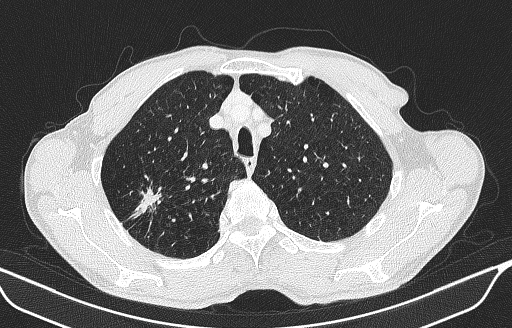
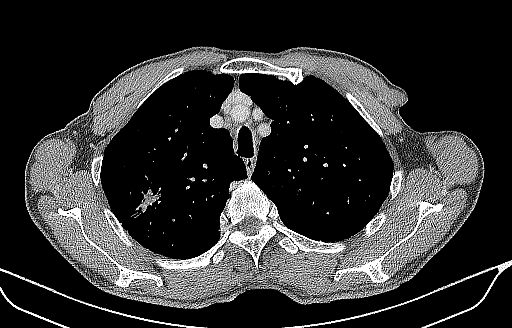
Thoracic CT, axial slice through the upper lungs, lung window, then mediastinal window.
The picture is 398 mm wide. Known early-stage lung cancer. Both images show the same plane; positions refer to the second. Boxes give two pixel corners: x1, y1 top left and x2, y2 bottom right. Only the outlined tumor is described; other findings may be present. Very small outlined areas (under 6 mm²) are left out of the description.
Findings: The outlined tumor is cut in two separate parts on this slice. The tumor lies within the upper right lung, with aerated lung around it. Part 1 measures about 2.2 x 1.8 cm. Part 2 measures about 6 by 5 mm. Part 1. It lies within x1=139 y1=185 x2=161 y2=212. Part 2. Its bounding box is x1=134 y1=209 x2=140 y2=215.
Impression: In keeping with the known early-stage lung cancer.